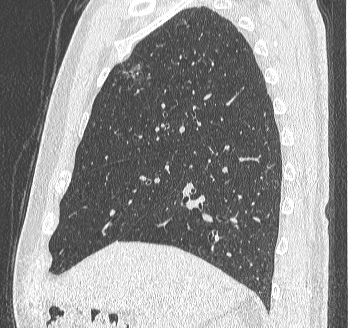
CT of the lungs, sagittal reconstruction through the right lung, lung window settings.
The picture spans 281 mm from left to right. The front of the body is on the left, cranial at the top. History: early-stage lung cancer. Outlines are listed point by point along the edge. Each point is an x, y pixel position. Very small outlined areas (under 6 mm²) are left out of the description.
{"findings": "A nodule is seen within the upper right lung, with aerated lung around it, anteriorly; it measures about 1.9 x 1.6 cm here.", "position": "Its edge follows 139,61 142,62 143,78 139,82 137,81 134,82 132,81 131,78 129,79 126,76 124,76 123,72 124,70 131,66 136,66 137,62.", "impression": "In keeping with the known early-stage lung cancer."}